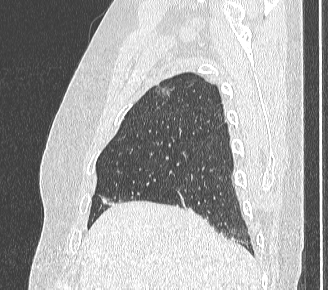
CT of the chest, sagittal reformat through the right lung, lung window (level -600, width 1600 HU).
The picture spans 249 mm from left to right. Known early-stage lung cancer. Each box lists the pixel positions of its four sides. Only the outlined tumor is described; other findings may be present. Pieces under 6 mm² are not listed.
Description: This plane shows a nodule in the right lung, surrounded by aerated lung, about 12 by 12 mm. Location on the image: left=157, top=84, right=172, bottom=98.
IMPRESSION: In keeping with the known early-stage lung cancer.